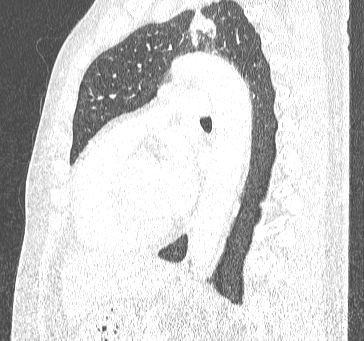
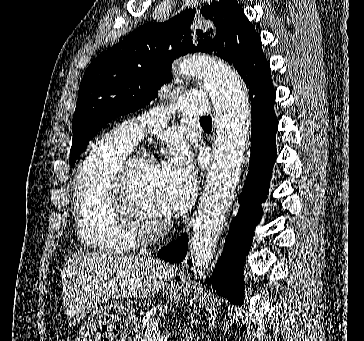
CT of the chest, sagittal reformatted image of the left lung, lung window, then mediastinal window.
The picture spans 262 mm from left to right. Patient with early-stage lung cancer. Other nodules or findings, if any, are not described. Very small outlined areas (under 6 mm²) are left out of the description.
- Findings: Lesion in the upper left lung, about 27 by 20 mm in this plane.
- Appearance: It has a median CT number of about 30 HU.
- Impression: In keeping with the known early-stage lung cancer.